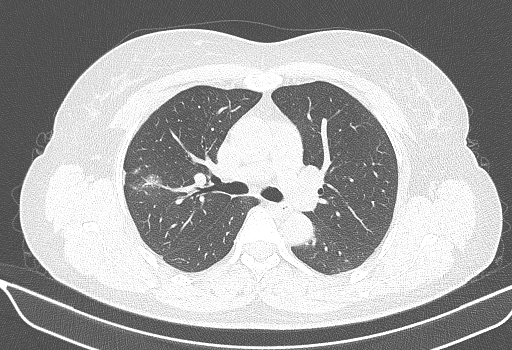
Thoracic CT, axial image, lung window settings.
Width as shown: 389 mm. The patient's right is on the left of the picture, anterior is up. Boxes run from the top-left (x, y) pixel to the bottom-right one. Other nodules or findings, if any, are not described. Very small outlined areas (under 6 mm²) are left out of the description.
A nodule is seen within the mid right lung, with aerated lung around it; it measures about 23 x 15 mm here. Its bounding box is (132, 173) to (161, 190). Concerning for primary lung cancer.